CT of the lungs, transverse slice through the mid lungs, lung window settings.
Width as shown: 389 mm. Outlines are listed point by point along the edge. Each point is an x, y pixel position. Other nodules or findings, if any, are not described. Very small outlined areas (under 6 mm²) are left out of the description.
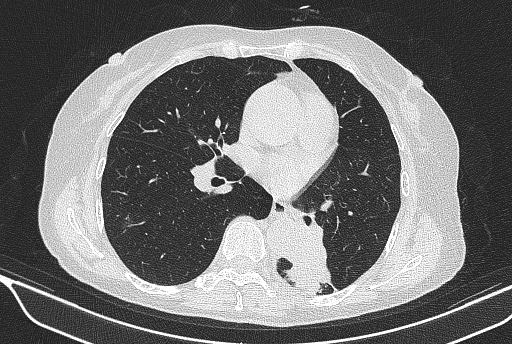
FINDINGS: There is a solid mass in the mid left lung, posteriorly, measuring about 5.3 x 3.7 cm on this slice. Its outline runs through (311, 225) (317, 225) (322, 229) (320, 234) (328, 258) (324, 266) (328, 268) (330, 278) (323, 284) (322, 289) (302, 292) (298, 289) (294, 279) (288, 276) (288, 271) (292, 265) (286, 258) (291, 253) (296, 255) (299, 252) (299, 239) (305, 229).
Conclusion: Concerning for primary lung cancer.